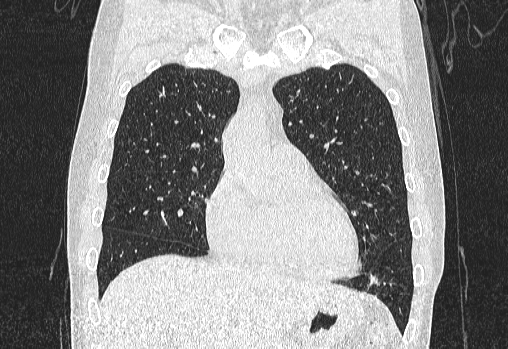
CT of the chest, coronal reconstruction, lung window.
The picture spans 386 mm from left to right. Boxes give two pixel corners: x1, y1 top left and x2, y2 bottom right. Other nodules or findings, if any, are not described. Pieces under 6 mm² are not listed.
Findings: Nodule within the lower left lung, with aerated lung around it, about 11 by 8 mm in this plane. Position: x1=370 y1=275 x2=379 y2=287.
Summary: Concerning for primary lung cancer.